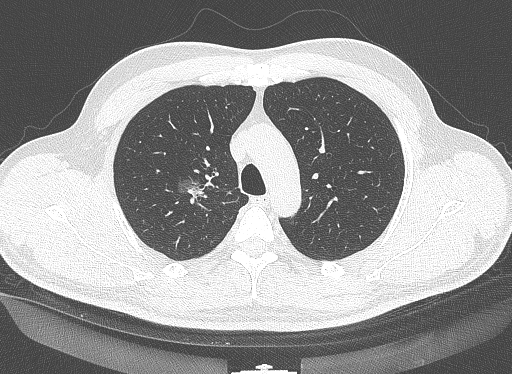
Thoracic CT, axial slice, lung window.
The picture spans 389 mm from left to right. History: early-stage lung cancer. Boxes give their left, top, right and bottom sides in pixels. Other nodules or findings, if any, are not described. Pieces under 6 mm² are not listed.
A nodule is seen within the upper right lung, with aerated lung around it; it measures about 27 by 20 mm here. Its bounding box is left=175, top=178, right=207, bottom=204. In keeping with the known early-stage lung cancer.